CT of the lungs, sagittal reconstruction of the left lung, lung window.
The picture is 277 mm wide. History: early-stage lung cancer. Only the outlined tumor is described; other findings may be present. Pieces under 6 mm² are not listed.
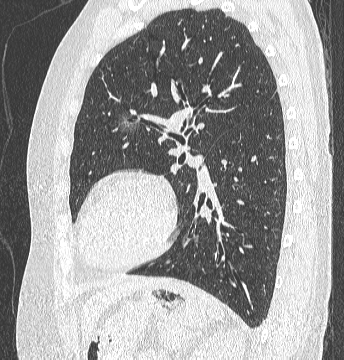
On this image: This plane shows a pure ground-glass nodule in the mid left lung, surrounded by aerated lung, toward the front, about 2.2 x 2.0 cm.
Impression: This is the known early-stage lung cancer.